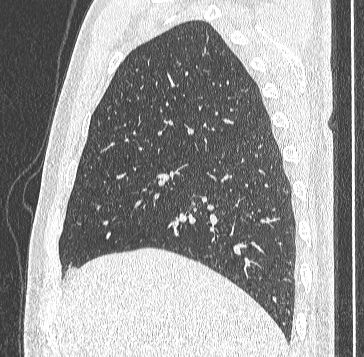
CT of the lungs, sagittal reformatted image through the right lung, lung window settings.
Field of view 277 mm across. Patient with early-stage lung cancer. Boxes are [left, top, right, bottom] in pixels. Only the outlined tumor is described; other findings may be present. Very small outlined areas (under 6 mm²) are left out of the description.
FINDINGS: Nodule in the right lung, surrounded by aerated lung, about 10 x 7 mm in this plane. Location on the image: [189, 199, 197, 210].
Conclusion: In keeping with the known early-stage lung cancer.